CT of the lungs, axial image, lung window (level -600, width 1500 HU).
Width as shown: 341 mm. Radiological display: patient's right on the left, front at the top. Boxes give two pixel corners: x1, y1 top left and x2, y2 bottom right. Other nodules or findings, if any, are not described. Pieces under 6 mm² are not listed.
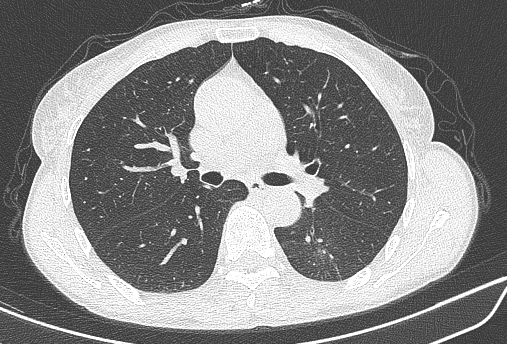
On this image: Nodule in the mid left lung, surrounded by aerated lung, toward the back, about 13 by 12 mm in this plane. The tumor is larger on the slices above. Location on the image: x1=311 y1=243 x2=325 y2=258.